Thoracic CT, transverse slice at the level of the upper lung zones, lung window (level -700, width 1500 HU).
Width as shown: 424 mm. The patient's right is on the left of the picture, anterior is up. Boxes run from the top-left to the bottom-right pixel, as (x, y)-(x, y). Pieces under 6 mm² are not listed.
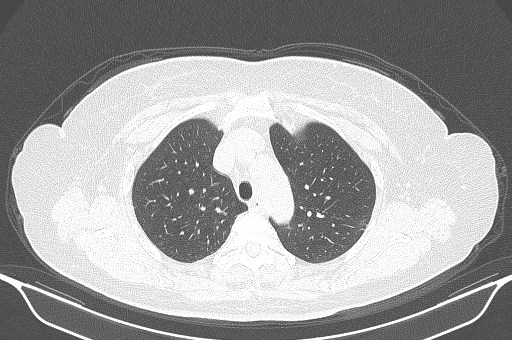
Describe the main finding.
There is a nodule within the upper left lung, toward the back, measuring about 5 x 5 mm on this slice. The tumor is larger on the slices below.
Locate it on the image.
Position: (361, 220)-(366, 225).